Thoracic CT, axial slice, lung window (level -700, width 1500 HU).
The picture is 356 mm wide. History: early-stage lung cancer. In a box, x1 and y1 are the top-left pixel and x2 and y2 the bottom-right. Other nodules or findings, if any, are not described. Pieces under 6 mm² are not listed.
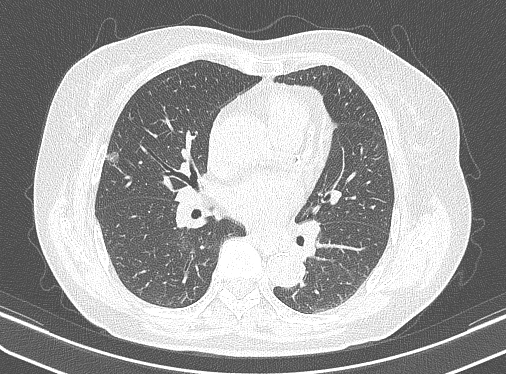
Nodule in the right lung, about 11 x 9 mm in this plane. Location on the image: x1=106 y1=150 x2=120 y2=163. In keeping with the known early-stage lung cancer.